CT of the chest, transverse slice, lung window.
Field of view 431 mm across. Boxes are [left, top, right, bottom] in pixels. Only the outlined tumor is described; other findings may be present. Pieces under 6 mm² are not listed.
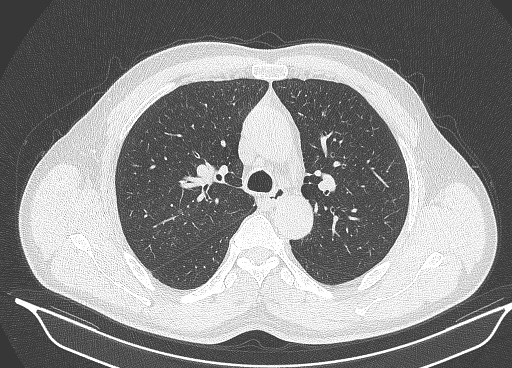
- Findings: This slice shows a nodule in the right lung, surrounded by aerated lung, about 11 by 9 mm. This slice lies near the upper end of the tumor.
- Position: Its bounding box is [174, 209, 186, 219].